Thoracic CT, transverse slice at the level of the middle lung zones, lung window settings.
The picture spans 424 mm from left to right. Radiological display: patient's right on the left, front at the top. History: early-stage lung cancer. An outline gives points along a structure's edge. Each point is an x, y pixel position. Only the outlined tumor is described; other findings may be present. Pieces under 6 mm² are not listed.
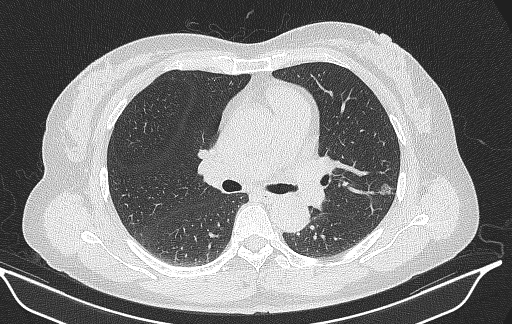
Findings: Nodule within the mid left lung, with aerated lung around it, about 14 by 12 mm in this plane. Its edge follows 385,182 390,184 392,188 391,190 392,193 388,197 386,196 383,197 379,192 381,188 380,187 381,184.
Conclusion: This is the known early-stage lung cancer.